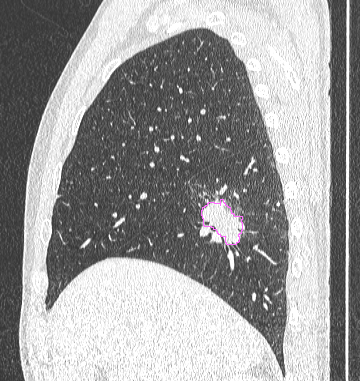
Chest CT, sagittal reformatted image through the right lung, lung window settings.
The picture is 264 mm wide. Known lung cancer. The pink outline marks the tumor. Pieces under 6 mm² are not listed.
Findings: This plane shows a mass in the lower right lung, toward the back, about 36 by 26 mm.
Impression: In keeping with the known lung cancer.